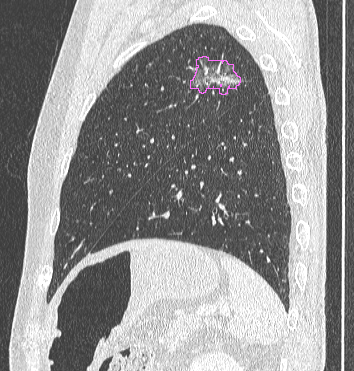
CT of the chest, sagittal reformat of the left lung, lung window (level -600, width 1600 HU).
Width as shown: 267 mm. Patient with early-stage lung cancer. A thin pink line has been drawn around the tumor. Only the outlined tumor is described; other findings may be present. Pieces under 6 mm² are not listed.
FINDINGS: There is a mass within the upper left lung, with aerated lung around it, measuring about 38 by 30 mm on this plane.
Conclusion: In keeping with the known early-stage lung cancer.